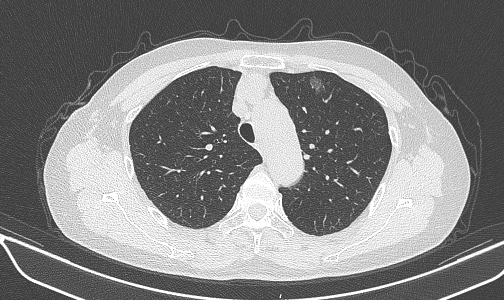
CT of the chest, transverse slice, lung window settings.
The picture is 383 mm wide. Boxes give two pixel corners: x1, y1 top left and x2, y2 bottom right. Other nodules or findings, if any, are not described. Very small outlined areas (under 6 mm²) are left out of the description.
- Findings: This slice shows a ground-glass nodule in the upper left lung, surrounded by aerated lung, anteriorly, about 1.5 x 1.1 cm.
- Position: x1=309 y1=76 x2=325 y2=93.
- Impression: Concerning for primary lung cancer.